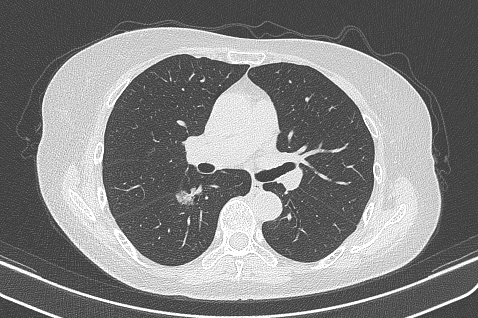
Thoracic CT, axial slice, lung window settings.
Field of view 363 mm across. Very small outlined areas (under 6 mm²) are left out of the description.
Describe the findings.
Nodule within the mid right lung, about 24 x 18 mm in this plane. Suspicious for primary lung cancer.